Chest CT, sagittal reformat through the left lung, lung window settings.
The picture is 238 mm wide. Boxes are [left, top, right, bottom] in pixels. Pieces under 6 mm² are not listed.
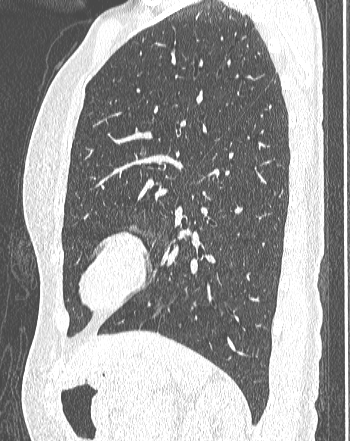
{"findings": "A nodule is seen within the mid left lung; it measures about 10 x 8 mm here.", "position": "[134, 147, 147, 156].", "impression": "Concerning for primary lung cancer."}